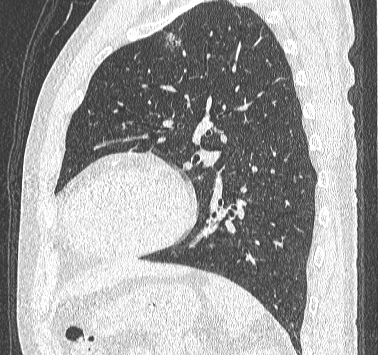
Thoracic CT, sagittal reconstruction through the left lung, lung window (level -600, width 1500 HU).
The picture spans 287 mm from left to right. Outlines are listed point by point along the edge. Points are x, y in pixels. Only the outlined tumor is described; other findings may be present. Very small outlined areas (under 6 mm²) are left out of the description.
On this image: There is a nodule within the upper left lung, with aerated lung around it, toward the front, measuring about 18 x 16 mm on this plane. Outline: (173, 32) (177, 33) (177, 36) (180, 41) (182, 39) (183, 45) (179, 45) (177, 49) (174, 51) (174, 53) (170, 54) (168, 50) (164, 49) (165, 45) (164, 39) (167, 33).
IMPRESSION: Concerning for primary lung cancer.